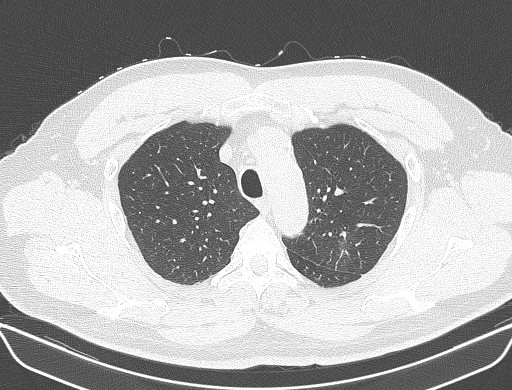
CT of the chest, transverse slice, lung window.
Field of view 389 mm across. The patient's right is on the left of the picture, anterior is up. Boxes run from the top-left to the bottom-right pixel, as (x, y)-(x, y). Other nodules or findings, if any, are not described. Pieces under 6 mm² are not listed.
- Findings: A lesion is seen within the upper left lung, with aerated lung around it, toward the back; it measures about 12 x 9 mm here. The tumor is larger on the slices below.
- Position: Its bounding box is (339, 240)-(348, 253).